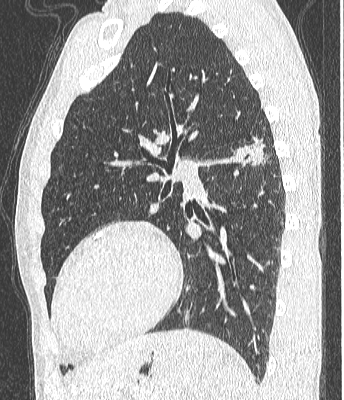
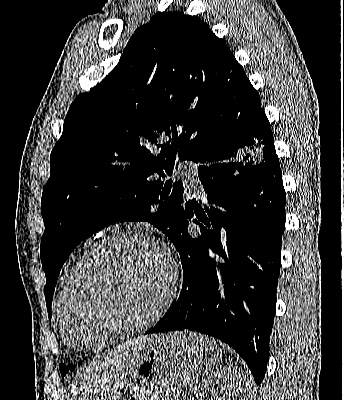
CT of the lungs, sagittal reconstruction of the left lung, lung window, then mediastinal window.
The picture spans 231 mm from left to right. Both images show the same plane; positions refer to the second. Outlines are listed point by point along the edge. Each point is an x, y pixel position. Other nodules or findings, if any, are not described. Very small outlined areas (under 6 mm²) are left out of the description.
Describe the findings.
This plane shows a solid nodule within the mid left lung, with aerated lung around it, posteriorly, about 26 x 20 mm. Concerning for primary lung cancer.
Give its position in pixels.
Outline: 256,138 262,140 265,144 265,158 263,159 262,166 259,166 257,169 254,169 253,167 244,169 242,166 238,166 236,163 232,163 231,159 233,155 233,150 239,149 241,146 244,146 246,143 250,143.